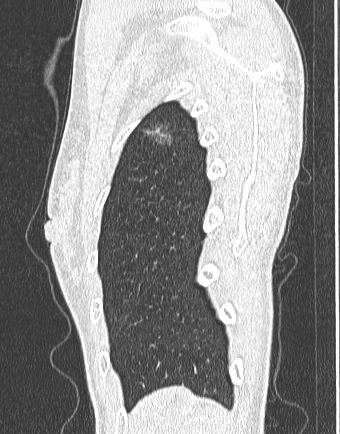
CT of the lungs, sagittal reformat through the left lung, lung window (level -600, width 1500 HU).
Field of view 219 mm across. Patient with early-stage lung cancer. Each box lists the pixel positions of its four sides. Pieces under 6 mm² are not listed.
Findings: Nodule within the left lung, with aerated lung around it, about 2.1 x 1.8 cm in this plane. Its bounding box is left=144, top=119, right=173, bottom=146.
Conclusion: This is the known early-stage lung cancer.